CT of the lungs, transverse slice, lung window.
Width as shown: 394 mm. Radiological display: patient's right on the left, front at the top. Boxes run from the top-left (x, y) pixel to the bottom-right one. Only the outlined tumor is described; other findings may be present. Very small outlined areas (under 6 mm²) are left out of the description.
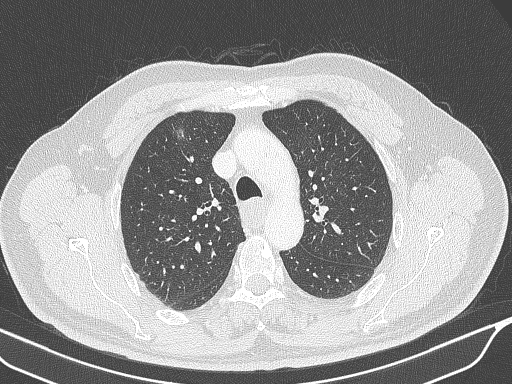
Findings: A nodule is seen in the right lung, surrounded by aerated lung, anteriorly; it measures about 1.3 x 1.0 cm here. Location on the image: (173, 127) to (185, 140).
Conclusion: Suspicious for primary lung cancer.